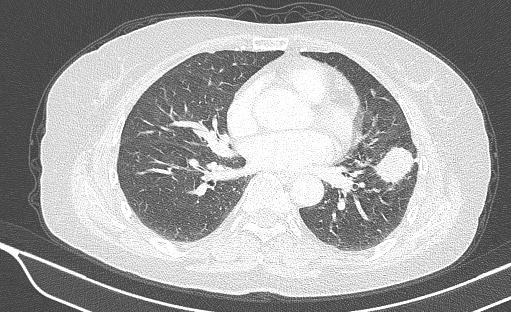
CT of the lungs, axial slice, lung window settings.
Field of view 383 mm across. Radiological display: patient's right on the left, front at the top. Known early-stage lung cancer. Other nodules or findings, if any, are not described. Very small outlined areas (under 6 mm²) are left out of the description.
This slice shows a solid mass within the left lung, with aerated lung around it, about 32 by 25 mm. In keeping with the known early-stage lung cancer.